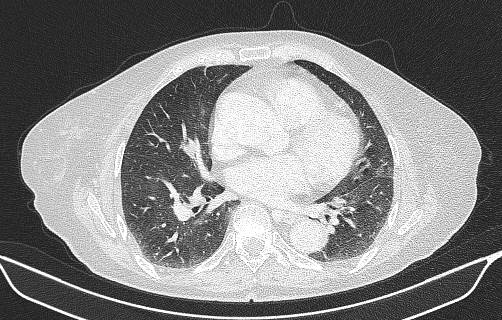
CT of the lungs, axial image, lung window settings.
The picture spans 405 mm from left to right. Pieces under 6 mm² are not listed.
{"findings": "This slice shows a solid nodule in the lower right lung, surrounded by aerated lung, about 2.1 x 1.8 cm.", "impression": "Primary lung cancer should be considered."}